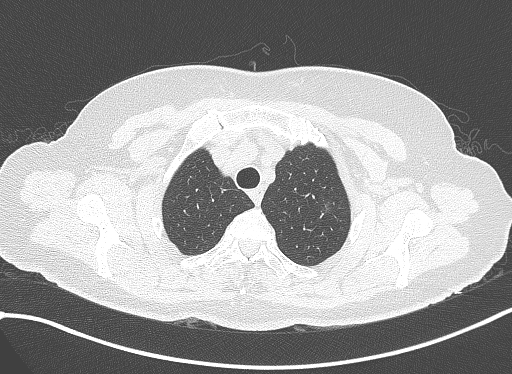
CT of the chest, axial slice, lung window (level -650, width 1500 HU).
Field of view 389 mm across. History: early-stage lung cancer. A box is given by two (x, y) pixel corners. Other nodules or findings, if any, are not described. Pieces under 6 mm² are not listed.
There is a nodule within the upper left lung, with aerated lung around it, measuring about 11 x 9 mm on this slice. Position: (317, 202)-(329, 213). This is the known early-stage lung cancer.